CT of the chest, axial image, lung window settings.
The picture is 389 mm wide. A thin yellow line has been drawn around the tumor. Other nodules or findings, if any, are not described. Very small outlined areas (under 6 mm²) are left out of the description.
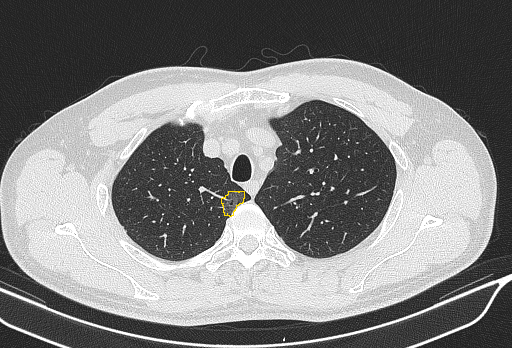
Description: Nodule within the upper right lung, about 2.2 x 1.4 cm in this plane.
IMPRESSION: Concerning for primary lung cancer.